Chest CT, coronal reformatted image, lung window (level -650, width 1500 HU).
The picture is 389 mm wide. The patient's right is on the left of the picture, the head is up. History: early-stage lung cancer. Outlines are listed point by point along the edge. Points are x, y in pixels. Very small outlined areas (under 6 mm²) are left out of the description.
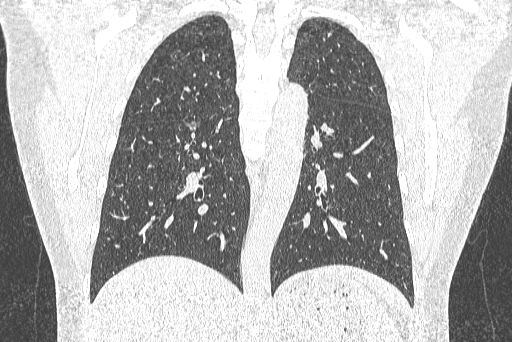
FINDINGS: There is a nodule within the mid right lung, with aerated lung around it, measuring about 10 x 8 mm on this plane. Only the margin of the tumor lies in this plane. Its edge follows (185, 121) (190, 122) (194, 121) (195, 122) (194, 128) (191, 128) (190, 125) (189, 128) (185, 127) (184, 125).